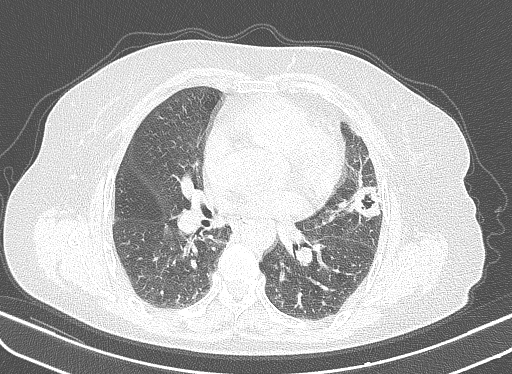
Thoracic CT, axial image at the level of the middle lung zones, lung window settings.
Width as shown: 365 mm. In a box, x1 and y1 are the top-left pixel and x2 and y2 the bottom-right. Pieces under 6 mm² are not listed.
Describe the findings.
There is a nodule within the mid left lung, measuring about 25 by 22 mm on this slice. Concerning for primary lung cancer.
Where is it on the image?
It lies within x1=350 y1=186 x2=378 y2=218.